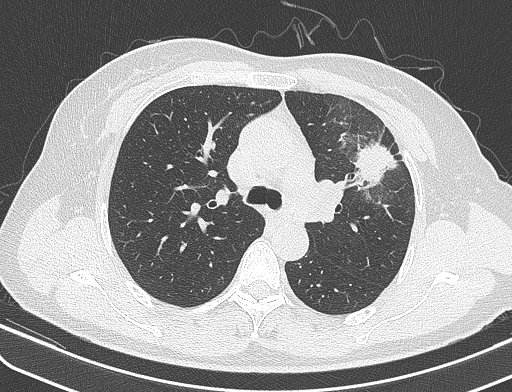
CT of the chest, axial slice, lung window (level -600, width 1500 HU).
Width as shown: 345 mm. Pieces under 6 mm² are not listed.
On this image: Solid mass in the left lung, surrounded by aerated lung, about 3.3 x 2.6 cm in this plane.
Conclusion: Concerning for primary lung cancer.